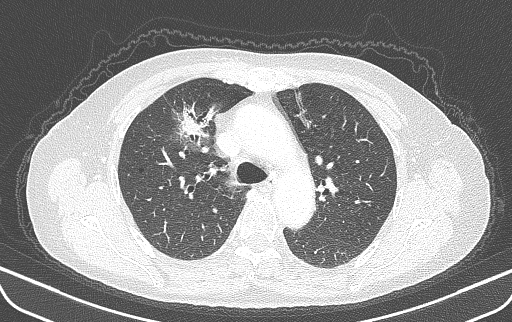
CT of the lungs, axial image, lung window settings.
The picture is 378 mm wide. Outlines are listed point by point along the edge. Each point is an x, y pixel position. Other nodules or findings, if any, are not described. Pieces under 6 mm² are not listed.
FINDINGS: There is a lesion in the right lung, surrounded by aerated lung, anteriorly, measuring about 3.0 x 2.7 cm on this slice. Its edge follows (191, 110) (196, 112) (202, 110) (213, 114) (210, 123) (200, 132) (201, 142) (199, 144) (195, 142) (194, 138) (182, 137) (183, 133) (191, 133) (191, 130) (178, 130) (176, 128) (183, 118) (181, 114).
Summary: Primary lung cancer should be considered.